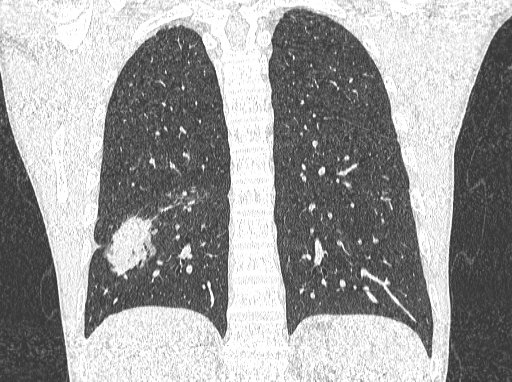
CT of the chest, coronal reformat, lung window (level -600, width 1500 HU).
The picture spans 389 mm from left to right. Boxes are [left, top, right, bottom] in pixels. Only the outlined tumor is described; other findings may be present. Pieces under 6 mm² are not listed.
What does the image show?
This plane shows a solid mass in the lower right lung, surrounded by aerated lung, about 4.7 x 3.6 cm. Suspicious for primary lung cancer.
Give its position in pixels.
It lies within [104, 215, 154, 274].